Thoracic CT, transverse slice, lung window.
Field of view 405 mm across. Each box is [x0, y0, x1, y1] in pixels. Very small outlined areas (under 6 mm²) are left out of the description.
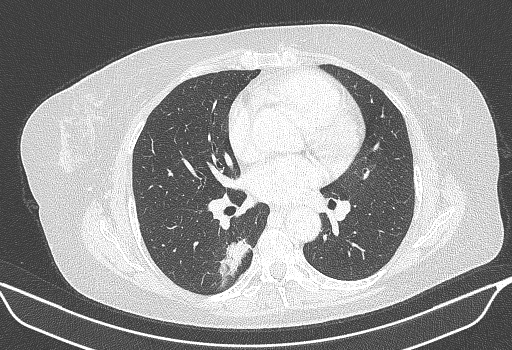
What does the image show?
There is a solid mass within the mid right lung, toward the back, measuring about 34 x 21 mm on this slice. Primary lung cancer should be considered.
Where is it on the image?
Its bounding box is [220, 241, 250, 276].